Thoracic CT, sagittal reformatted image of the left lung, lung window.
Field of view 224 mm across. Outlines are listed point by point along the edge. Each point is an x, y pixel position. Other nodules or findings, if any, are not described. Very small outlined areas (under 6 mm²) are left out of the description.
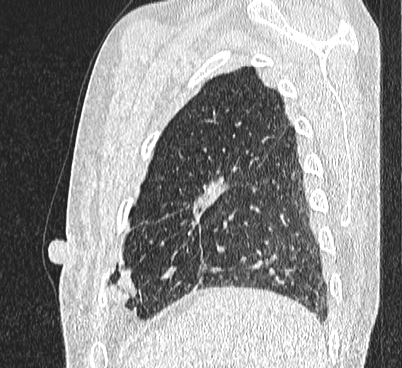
- Findings: There is a solid nodule within the left lung, with aerated lung around it, measuring about 36 x 13 mm on this plane.
- Position: Its outline runs through (218, 178) (224, 178) (227, 181) (229, 178) (235, 178) (235, 182) (223, 192) (218, 202) (213, 203) (212, 209) (200, 224) (192, 224) (193, 206) (191, 201) (196, 205) (200, 200) (200, 194) (204, 193) (206, 185).
- Impression: Suspicious for primary lung cancer.